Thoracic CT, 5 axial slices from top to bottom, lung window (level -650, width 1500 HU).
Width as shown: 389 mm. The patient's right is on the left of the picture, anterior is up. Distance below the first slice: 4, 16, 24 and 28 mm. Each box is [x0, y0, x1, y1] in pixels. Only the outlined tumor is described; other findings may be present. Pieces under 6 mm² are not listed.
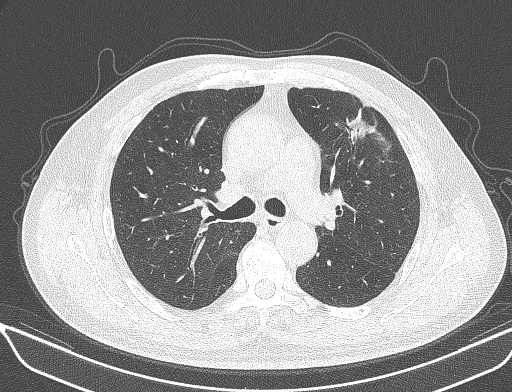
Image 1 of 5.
Solid nodule in the mid left lung, surrounded by aerated lung, toward the front, about 19 x 15 mm in this plane. Its bounding box is [347, 118, 366, 139].
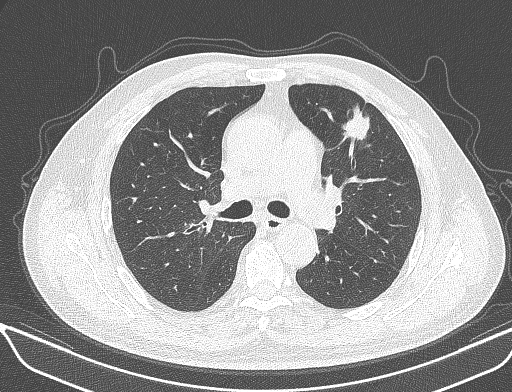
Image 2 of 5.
It measures about 2.2 x 2.0 cm on this slice. It lies within [343, 115, 370, 141].
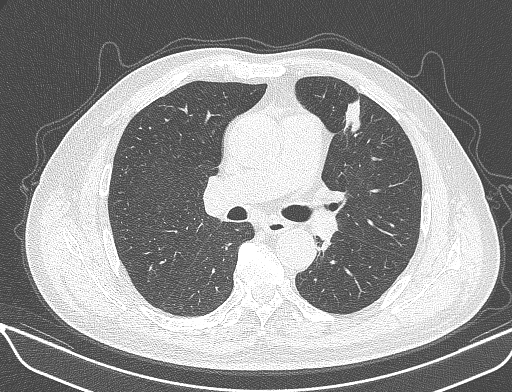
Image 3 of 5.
The solid nodule measures about 2.9 x 1.5 cm here. Its bounding box is [345, 98, 362, 135].
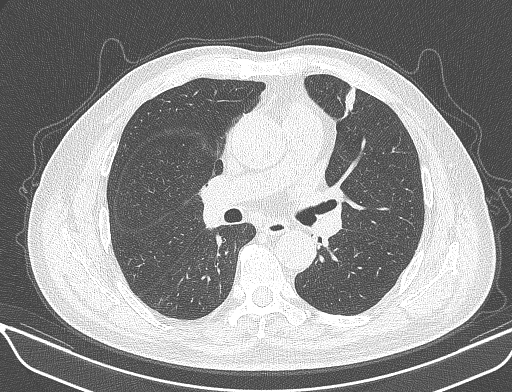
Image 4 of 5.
A nodule is seen in the mid left lung, toward the front; it measures about 18 x 9 mm here. Position: [345, 88, 356, 111].
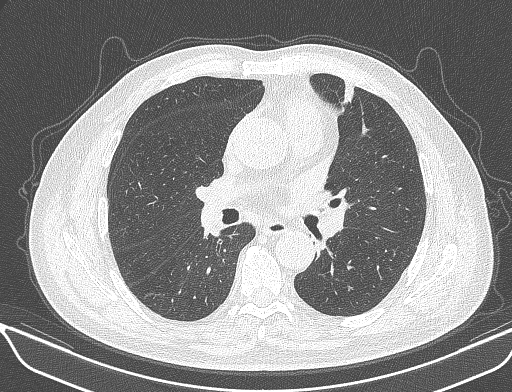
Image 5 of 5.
At this level it is about 17 by 10 mm. Position: [342, 83, 354, 104].
Impression: Solid nodule measuring 22 x 20 mm on its widest slice and 40 mm from top to bottom, volume about 7.2 mL. Concerning for primary lung cancer.